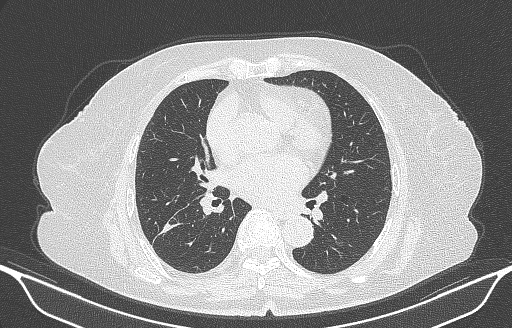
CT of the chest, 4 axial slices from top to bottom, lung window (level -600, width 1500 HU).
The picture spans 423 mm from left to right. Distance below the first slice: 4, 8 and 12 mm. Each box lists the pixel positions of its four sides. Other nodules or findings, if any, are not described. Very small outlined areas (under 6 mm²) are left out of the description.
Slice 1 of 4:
Nodule in the mid left lung, surrounded by aerated lung, toward the back, about 1.2 x 1.1 cm in this plane. The tumor is larger on the slices below. Location on the image: left=336, top=237, right=349, bottom=250.
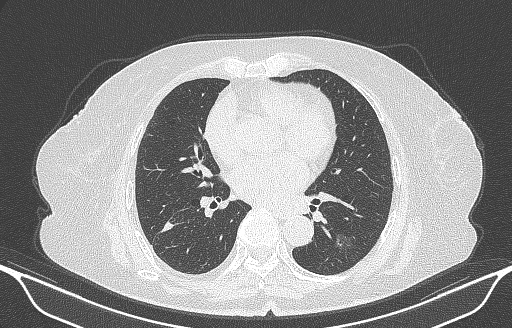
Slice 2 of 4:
It measures about 19 by 15 mm on this slice.
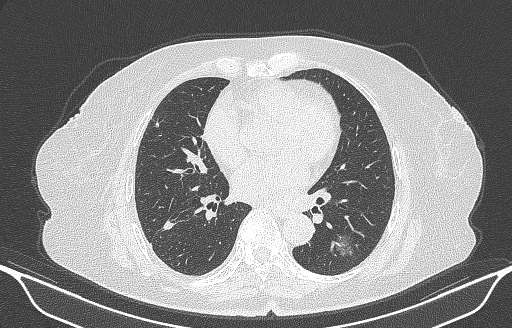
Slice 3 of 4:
A nodule is seen within the left lung, with aerated lung around it, toward the back; it measures about 2.2 x 1.8 cm here.
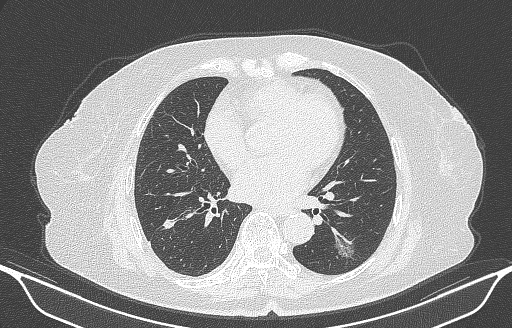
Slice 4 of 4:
It measures about 2.5 x 2.0 cm on this slice.
Impression: Nodule measuring 25 x 20 mm on its widest slice and 23 mm from top to bottom, volume about 4.1 mL. Primary lung cancer should be considered.